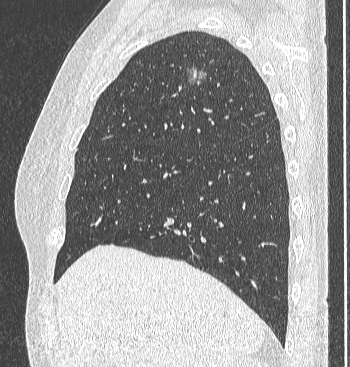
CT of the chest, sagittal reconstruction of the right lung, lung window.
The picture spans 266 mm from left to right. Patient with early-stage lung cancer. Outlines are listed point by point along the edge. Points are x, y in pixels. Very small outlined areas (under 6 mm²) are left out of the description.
This plane shows a nodule in the right lung, surrounded by aerated lung, about 18 x 16 mm. Outline: 189,64 194,64 196,68 201,67 202,70 206,70 205,81 203,81 202,83 191,83 189,81. In keeping with the known early-stage lung cancer.